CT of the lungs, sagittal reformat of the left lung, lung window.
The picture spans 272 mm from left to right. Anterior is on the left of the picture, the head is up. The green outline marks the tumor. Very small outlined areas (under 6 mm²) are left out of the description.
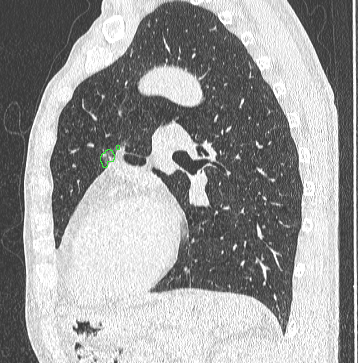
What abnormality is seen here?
This plane shows a nodule in the mid left lung, toward the front, about 14 x 10 mm. This plane passes near the tumor's edge.